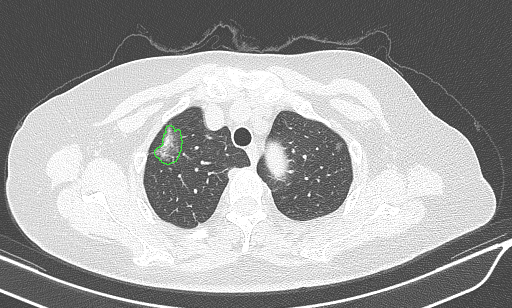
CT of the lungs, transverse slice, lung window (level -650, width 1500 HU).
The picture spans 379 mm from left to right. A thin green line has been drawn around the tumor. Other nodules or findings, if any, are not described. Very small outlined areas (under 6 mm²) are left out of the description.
{"findings": "There is a lesion in the upper right lung, surrounded by aerated lung, measuring about 28 x 19 mm on this slice.", "impression": "Concerning for primary lung cancer."}